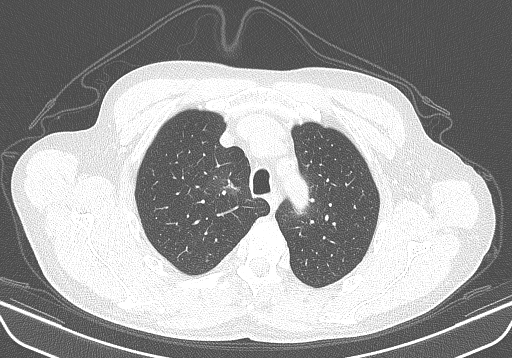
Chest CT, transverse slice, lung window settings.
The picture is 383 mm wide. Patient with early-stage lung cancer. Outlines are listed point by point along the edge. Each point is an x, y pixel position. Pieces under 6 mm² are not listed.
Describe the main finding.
This slice shows a pure ground-glass nodule in the upper right lung, about 29 by 17 mm. This is the known early-stage lung cancer.
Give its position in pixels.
Outline: 214,168 218,175 222,175 223,170 226,169 228,174 233,175 232,178 241,186 242,191 233,194 226,193 222,191 220,181 215,181 216,186 213,187 212,183 214,182 211,176.